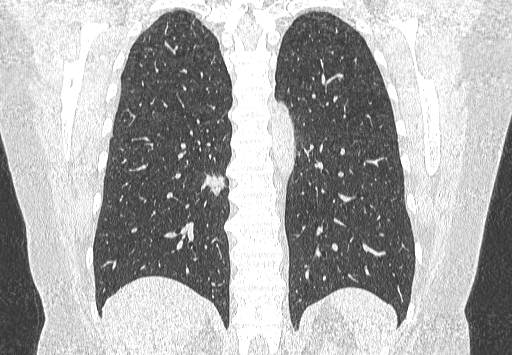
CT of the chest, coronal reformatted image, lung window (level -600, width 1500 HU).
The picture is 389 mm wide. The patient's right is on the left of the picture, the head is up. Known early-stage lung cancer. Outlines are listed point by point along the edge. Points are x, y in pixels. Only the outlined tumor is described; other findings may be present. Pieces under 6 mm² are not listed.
There is a solid nodule in the right lung, measuring about 2.0 x 1.6 cm on this plane. Its edge follows (209, 174) (220, 174) (224, 176) (226, 184) (225, 186) (222, 187) (220, 196) (214, 196) (210, 187) (205, 185) (205, 176). This is the known early-stage lung cancer.